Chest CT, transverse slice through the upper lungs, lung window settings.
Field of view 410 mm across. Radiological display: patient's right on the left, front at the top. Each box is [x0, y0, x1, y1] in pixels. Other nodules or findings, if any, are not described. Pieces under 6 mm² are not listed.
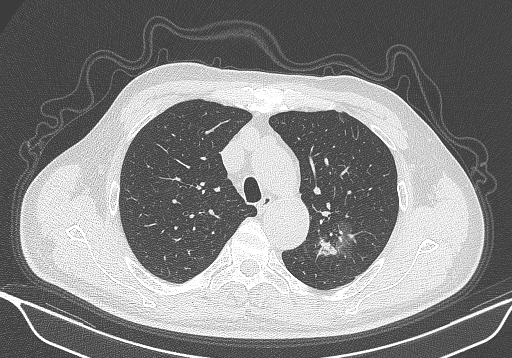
FINDINGS: There is a mass in the upper left lung, surrounded by aerated lung, toward the back, measuring about 36 by 28 mm on this slice. Position: [313, 224, 355, 257].
Impression: Suspicious for primary lung cancer.